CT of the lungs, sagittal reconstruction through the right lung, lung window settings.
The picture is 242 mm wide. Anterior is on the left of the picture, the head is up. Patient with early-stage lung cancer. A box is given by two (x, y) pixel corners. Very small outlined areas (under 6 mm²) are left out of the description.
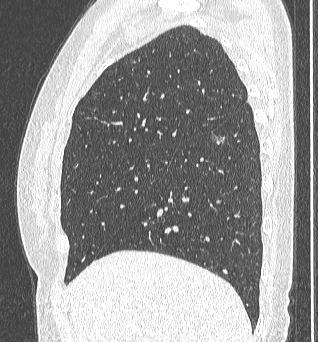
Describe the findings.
Nodule in the mid right lung, surrounded by aerated lung, toward the back, about 13 by 10 mm in this plane. In keeping with the known early-stage lung cancer.
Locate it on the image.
It lies within (212, 136)-(226, 148).